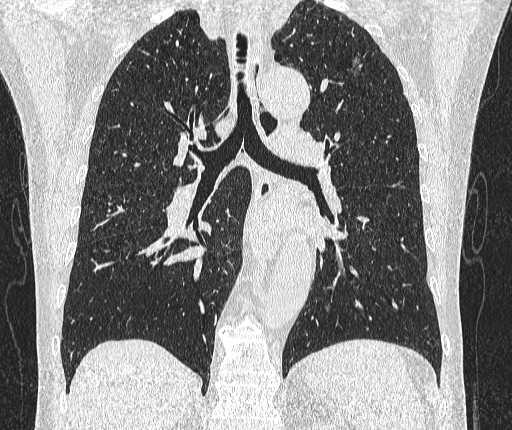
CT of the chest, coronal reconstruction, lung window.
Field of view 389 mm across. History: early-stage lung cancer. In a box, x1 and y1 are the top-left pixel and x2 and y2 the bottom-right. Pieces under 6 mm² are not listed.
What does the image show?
Nodule within the upper left lung, with aerated lung around it, about 15 by 10 mm in this plane. In keeping with the known early-stage lung cancer.
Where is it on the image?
Its bounding box is x1=350 y1=57 x2=363 y2=75.